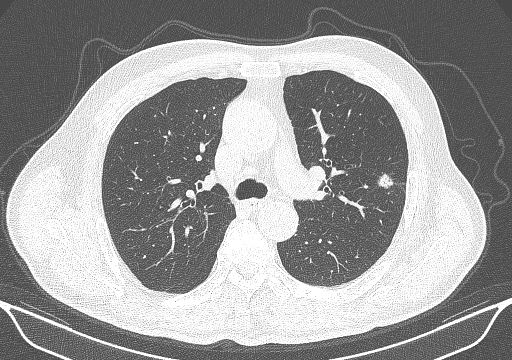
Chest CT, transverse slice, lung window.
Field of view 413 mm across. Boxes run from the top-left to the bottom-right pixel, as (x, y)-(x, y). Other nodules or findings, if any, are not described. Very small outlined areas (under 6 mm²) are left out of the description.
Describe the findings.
A solid nodule is seen in the mid left lung, surrounded by aerated lung; it measures about 1.5 x 1.3 cm here. Primary lung cancer should be considered.
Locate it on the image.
Location on the image: (376, 174)-(393, 189).